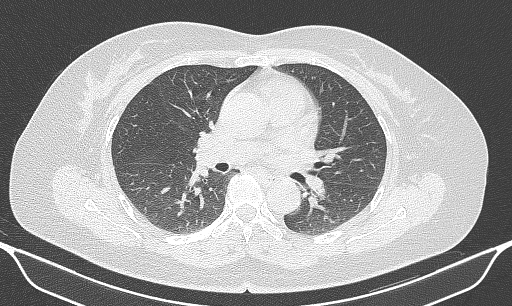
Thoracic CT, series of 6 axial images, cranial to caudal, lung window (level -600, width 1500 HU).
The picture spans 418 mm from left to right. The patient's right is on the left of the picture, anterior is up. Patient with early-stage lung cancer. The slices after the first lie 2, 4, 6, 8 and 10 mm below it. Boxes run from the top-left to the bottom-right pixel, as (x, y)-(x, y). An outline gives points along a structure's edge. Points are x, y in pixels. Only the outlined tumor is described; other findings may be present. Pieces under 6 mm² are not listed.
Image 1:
Nodule within the mid right lung, posteriorly, about 10 x 5 mm in this plane. This slice lies near the upper end of the tumor. It lies within (217, 201)-(223, 212).
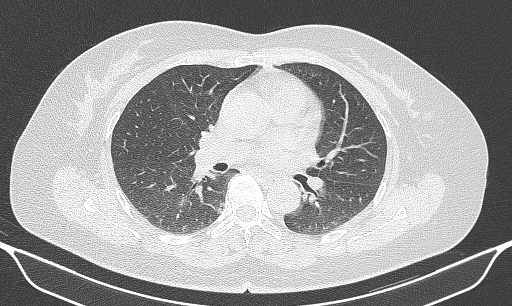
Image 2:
At this level it is about 17 x 10 mm.
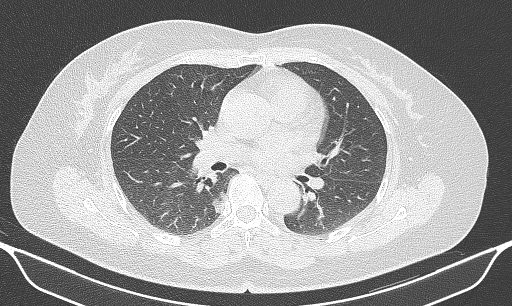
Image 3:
At this level it is about 18 by 12 mm.
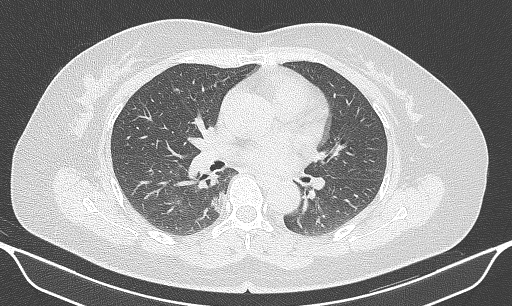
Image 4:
At this level it is about 17 by 13 mm.
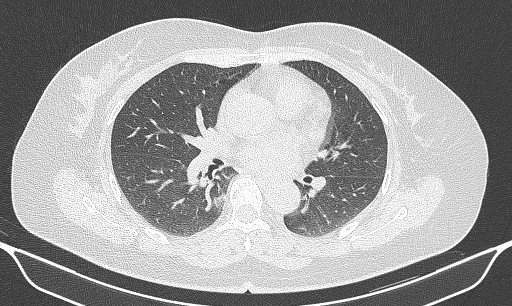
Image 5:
There is a solid nodule within the right lung, toward the back, measuring about 16 by 12 mm on this slice.
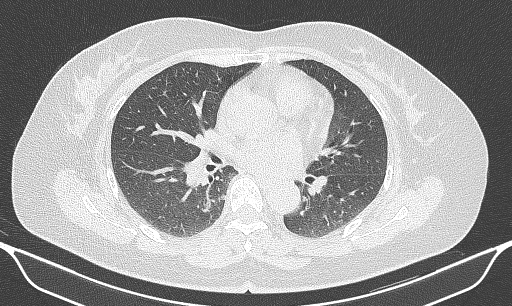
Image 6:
At this level it is about 14 by 9 mm. Its outline runs through (221, 193) (224, 194) (225, 197) (222, 204) (220, 205) (220, 209) (219, 209) (219, 205) (217, 204) (217, 202) (216, 201) (215, 203) (214, 202) (216, 201) (215, 198) (217, 198) (219, 194).
Impression: The solid nodule measures 17 x 13 mm at its widest and spans 14 mm craniocaudally. In keeping with the known early-stage lung cancer.